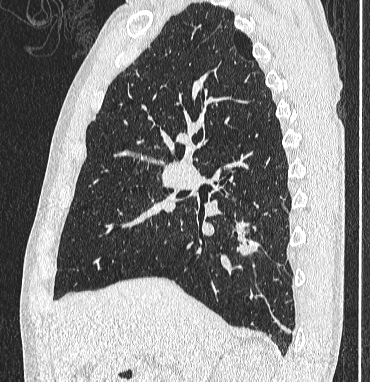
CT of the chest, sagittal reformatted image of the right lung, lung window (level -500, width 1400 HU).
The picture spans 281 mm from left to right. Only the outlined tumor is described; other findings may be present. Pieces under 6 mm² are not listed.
{"findings": "Solid nodule in the lower right lung, toward the back, about 16 x 13 mm in this plane.", "impression": "Primary lung cancer should be considered."}